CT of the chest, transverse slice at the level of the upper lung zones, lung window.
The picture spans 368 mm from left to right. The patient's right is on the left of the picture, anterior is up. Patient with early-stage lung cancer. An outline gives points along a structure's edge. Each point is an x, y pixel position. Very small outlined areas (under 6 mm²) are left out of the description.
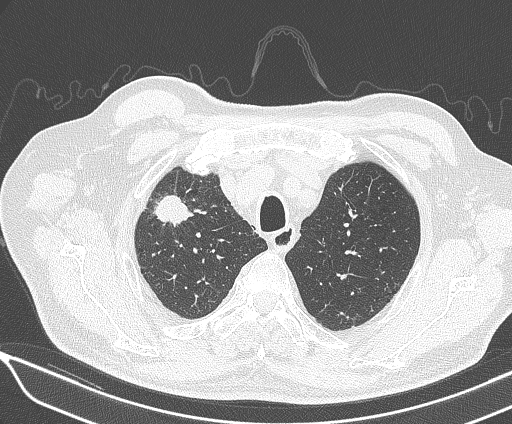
A solid nodule is seen in the upper right lung, surrounded by aerated lung, toward the front; it measures about 2.8 x 2.2 cm here. Its edge follows 168,195 170,196 175,195 180,198 181,202 187,206 187,209 190,212 192,212 192,214 181,224 179,223 174,224 171,221 163,223 163,221 159,220 154,213 159,202. This is the known early-stage lung cancer.